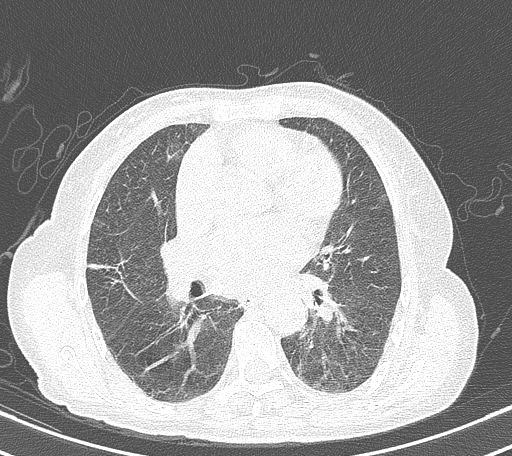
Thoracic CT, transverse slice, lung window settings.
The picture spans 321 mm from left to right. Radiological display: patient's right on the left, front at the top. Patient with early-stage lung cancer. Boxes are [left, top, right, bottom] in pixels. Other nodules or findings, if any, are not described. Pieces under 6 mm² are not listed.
Findings: This slice shows a nodule in the mid right lung, surrounded by aerated lung, about 12 x 9 mm. The tumor is larger on the slices above. Its bounding box is [112, 264, 125, 281].